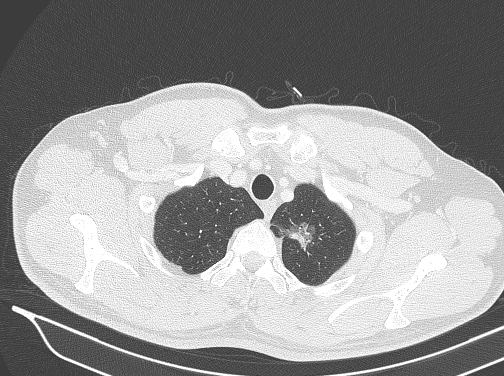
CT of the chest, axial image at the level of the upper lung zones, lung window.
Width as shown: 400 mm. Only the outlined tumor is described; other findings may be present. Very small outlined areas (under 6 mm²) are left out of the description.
- Findings: A mass is seen within the upper left lung; it measures about 30 x 24 mm here.
- Impression: Concerning for primary lung cancer.